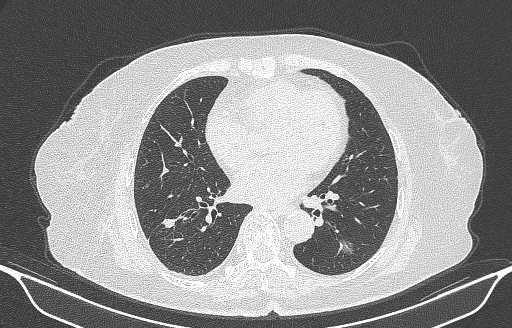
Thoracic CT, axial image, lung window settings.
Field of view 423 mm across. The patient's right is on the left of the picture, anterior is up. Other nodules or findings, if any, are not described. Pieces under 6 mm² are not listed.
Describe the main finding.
Nodule in the left lung, surrounded by aerated lung, posteriorly, about 21 by 16 mm in this plane. Primary lung cancer should be considered.